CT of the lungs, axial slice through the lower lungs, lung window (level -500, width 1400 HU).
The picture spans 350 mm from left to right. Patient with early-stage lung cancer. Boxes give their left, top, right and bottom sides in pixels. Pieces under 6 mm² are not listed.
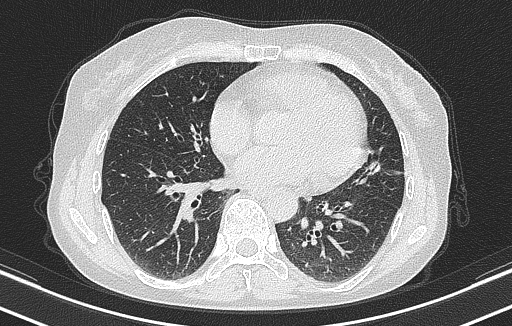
Findings: A nodule is seen within the lower left lung, with aerated lung around it; it measures about 11 x 9 mm here. Location on the image: left=368, top=162, right=380, bottom=176.
IMPRESSION: In keeping with the known early-stage lung cancer.